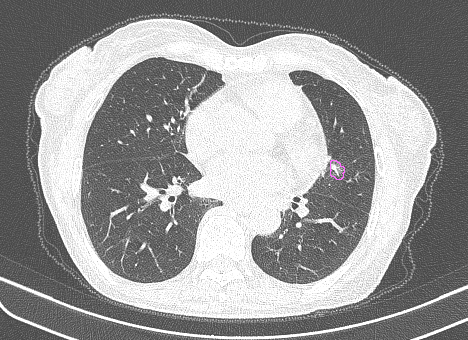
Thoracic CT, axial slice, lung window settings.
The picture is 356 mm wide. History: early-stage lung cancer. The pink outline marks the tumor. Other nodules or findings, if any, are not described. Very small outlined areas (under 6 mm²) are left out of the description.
- Findings: There is a nodule within the left lung, with aerated lung around it, measuring about 15 by 11 mm on this slice.
- Impression: This is the known early-stage lung cancer.